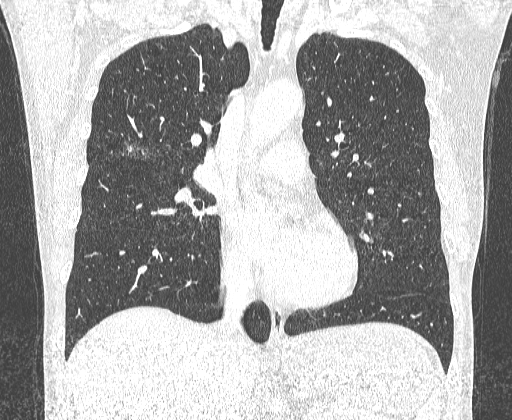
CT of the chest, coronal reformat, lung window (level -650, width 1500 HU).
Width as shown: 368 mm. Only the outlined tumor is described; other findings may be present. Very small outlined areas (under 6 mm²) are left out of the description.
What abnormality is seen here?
A nodule is seen in the mid right lung, surrounded by aerated lung; it measures about 19 by 15 mm here. Concerning for primary lung cancer.